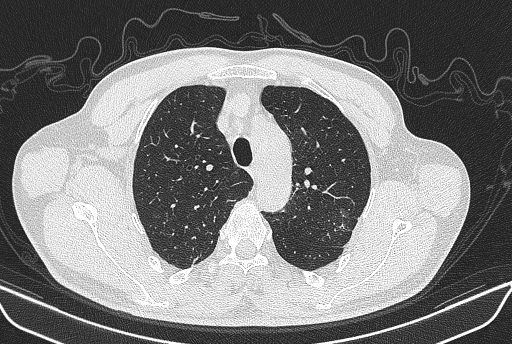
Thoracic CT, axial image at the level of the upper lung zones, lung window.
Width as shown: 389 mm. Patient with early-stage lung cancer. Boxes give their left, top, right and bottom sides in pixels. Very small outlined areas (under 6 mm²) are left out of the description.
FINDINGS: Nodule in the upper left lung, toward the back, about 17 x 15 mm in this plane. Its bounding box is left=335, top=210, right=353, bottom=231.
IMPRESSION: This is the known early-stage lung cancer.